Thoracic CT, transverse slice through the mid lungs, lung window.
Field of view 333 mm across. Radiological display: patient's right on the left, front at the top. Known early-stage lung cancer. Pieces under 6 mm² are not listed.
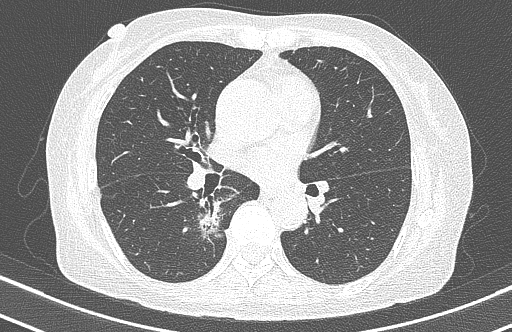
{"findings": "A lesion is seen within the mid right lung, toward the back; it measures about 27 by 21 mm here.", "impression": "This is the known early-stage lung cancer."}